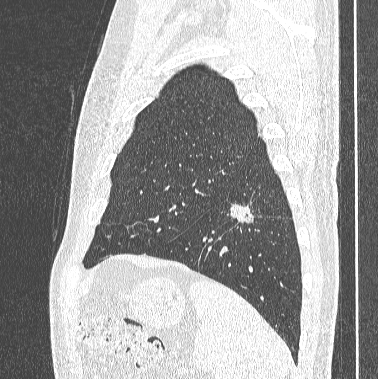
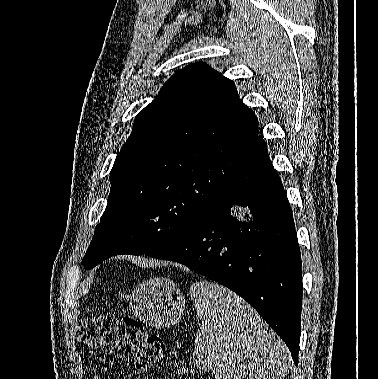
CT of the chest, sagittal reformatted image through the left lung, shown in a lung window and a soft-tissue window.
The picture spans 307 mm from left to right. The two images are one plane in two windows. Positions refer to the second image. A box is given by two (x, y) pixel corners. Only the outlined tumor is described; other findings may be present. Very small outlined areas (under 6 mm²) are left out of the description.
Description: There is a solid nodule within the left lung, with aerated lung around it, measuring about 24 x 18 mm on this plane. It lies within (230, 202)-(253, 224).
Impression: Primary lung cancer should be considered.